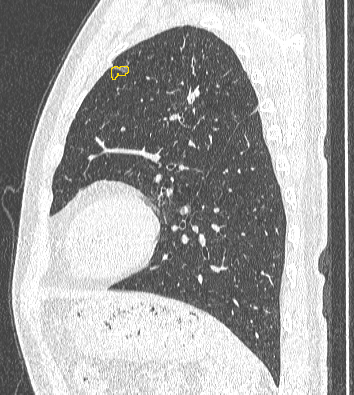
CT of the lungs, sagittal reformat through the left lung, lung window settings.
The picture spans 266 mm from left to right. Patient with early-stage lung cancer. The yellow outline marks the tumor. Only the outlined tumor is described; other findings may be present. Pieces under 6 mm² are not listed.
There is a nodule within the upper left lung, with aerated lung around it, toward the front, measuring about 14 x 9 mm on this plane. In keeping with the known early-stage lung cancer.